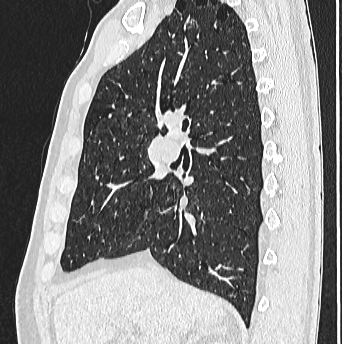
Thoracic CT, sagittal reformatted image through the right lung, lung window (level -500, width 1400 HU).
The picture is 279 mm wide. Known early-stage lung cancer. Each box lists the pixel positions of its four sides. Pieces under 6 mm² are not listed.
Description: A nodule is seen within the upper right lung, with aerated lung around it; it measures about 12 x 9 mm here. Its bounding box is left=188, top=17, right=197, bottom=30.
Conclusion: In keeping with the known early-stage lung cancer.